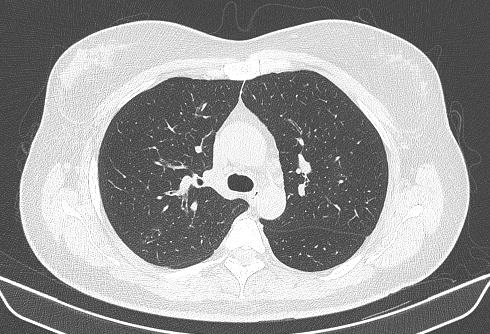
Chest CT, transverse slice, lung window settings.
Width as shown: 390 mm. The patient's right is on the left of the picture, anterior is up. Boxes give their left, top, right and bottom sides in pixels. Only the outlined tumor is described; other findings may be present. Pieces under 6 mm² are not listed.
FINDINGS: This slice shows a nodule in the right lung, surrounded by aerated lung, posteriorly, about 7 by 5 mm. The tumor is larger on the slices above. Position: left=142, top=236, right=150, bottom=242.